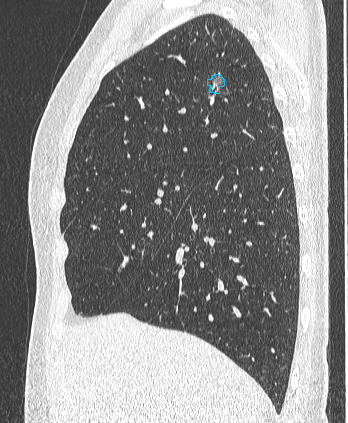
Chest CT, sagittal reformatted image through the right lung, lung window settings.
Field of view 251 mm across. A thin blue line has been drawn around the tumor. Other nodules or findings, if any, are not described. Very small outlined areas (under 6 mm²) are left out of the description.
On this image: There is a nodule in the upper right lung, surrounded by aerated lung, measuring about 13 by 12 mm on this plane.
Summary: Concerning for primary lung cancer.